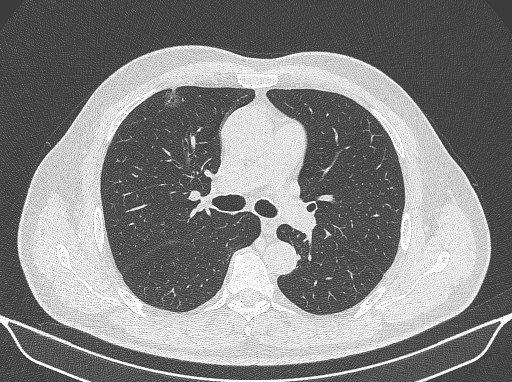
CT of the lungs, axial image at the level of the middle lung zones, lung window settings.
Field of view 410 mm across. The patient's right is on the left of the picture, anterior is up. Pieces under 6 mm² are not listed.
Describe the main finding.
A nodule is seen within the mid right lung, toward the front; it measures about 16 by 15 mm here. Primary lung cancer should be considered.